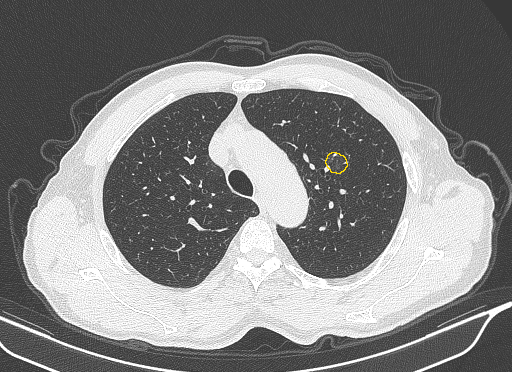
CT of the chest, axial image through the upper lungs, lung window (level -600, width 1500 HU).
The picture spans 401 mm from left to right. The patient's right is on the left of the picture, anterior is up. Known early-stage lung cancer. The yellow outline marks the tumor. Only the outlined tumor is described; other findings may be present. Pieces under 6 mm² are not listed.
- Findings: Pure ground-glass nodule within the upper left lung, with aerated lung around it, about 1.7 x 1.5 cm in this plane.
- Impression: In keeping with the known early-stage lung cancer.